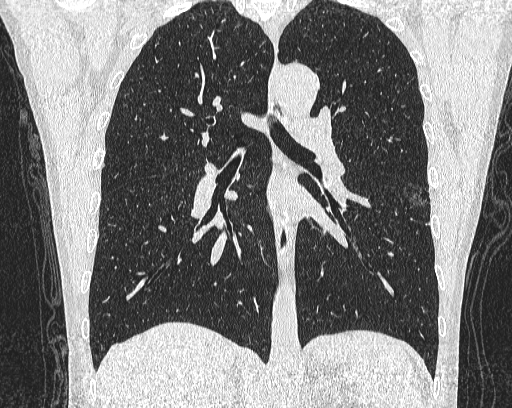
CT of the chest, coronal reformatted image, lung window.
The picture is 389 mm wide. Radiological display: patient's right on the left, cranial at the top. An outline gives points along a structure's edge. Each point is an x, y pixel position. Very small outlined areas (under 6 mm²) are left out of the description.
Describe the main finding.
A ground-glass nodule is seen in the mid left lung; it measures about 19 x 13 mm here. Concerning for primary lung cancer.
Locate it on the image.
Its edge follows (407, 190) (417, 191) (424, 190) (427, 195) (426, 204) (416, 204) (412, 202) (409, 197) (406, 195).